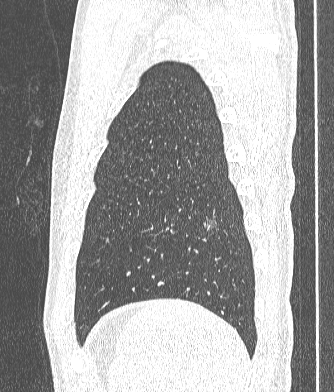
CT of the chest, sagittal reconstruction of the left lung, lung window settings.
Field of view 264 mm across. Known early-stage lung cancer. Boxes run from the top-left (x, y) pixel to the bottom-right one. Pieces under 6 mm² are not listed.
FINDINGS: This plane shows a nodule within the left lung, with aerated lung around it, posteriorly, about 12 x 10 mm. Position: (204, 220) to (217, 232).
Summary: This is the known early-stage lung cancer.